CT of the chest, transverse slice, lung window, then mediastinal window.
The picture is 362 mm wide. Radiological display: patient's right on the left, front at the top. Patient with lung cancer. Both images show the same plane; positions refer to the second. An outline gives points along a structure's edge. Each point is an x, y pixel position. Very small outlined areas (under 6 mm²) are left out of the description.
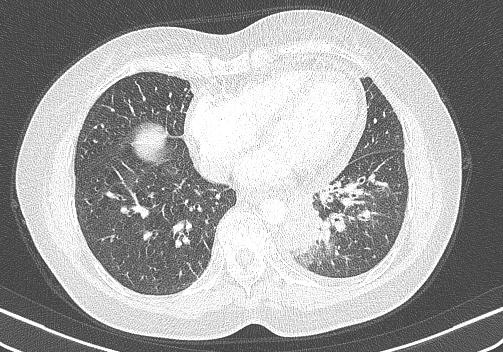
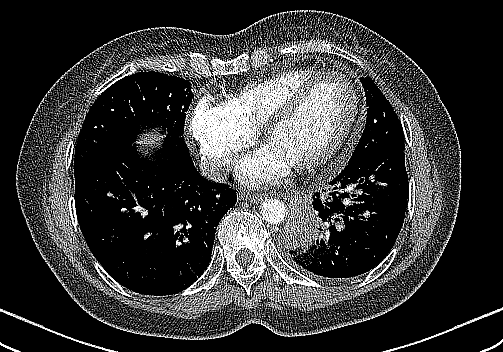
This slice shows a solid mass within the lower left lung, about 40 x 30 mm. It has a median CT number of about 60 HU. Outline: 298,200 306,200 309,202 311,206 315,208 321,218 322,232 316,243 306,247 300,253 294,253 284,242 284,237 281,233 281,226 284,222 288,209. In keeping with the known lung cancer.